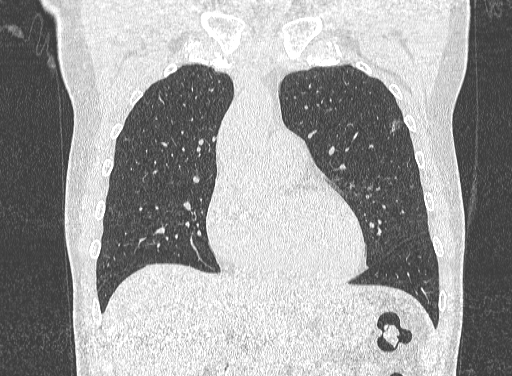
CT of the lungs, coronal reformat, lung window (level -600, width 1600 HU).
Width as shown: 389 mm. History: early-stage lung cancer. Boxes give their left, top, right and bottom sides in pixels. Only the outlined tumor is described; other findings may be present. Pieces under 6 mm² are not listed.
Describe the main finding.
A nodule is seen within the left lung, with aerated lung around it; it measures about 13 x 9 mm here. In keeping with the known early-stage lung cancer.
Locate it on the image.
Its bounding box is left=390, top=118, right=400, bottom=132.